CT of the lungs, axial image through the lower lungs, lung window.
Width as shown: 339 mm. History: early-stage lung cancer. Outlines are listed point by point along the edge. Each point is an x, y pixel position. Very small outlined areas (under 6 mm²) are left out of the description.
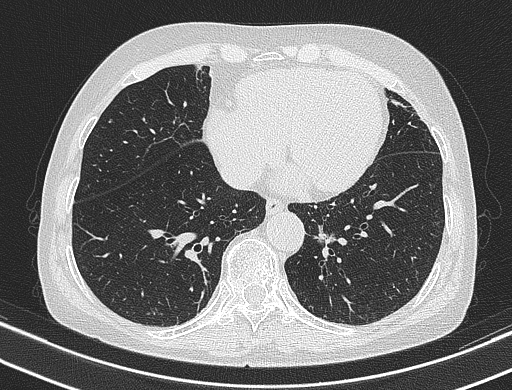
Description: This slice shows a nodule in the lower left lung, surrounded by aerated lung, about 16 x 14 mm. Its outline runs through 319,225 322,225 323,232 325,233 329,231 337,236 337,239 334,243 324,244 315,241 314,238 317,234 317,229.
Impression: In keeping with the known early-stage lung cancer.